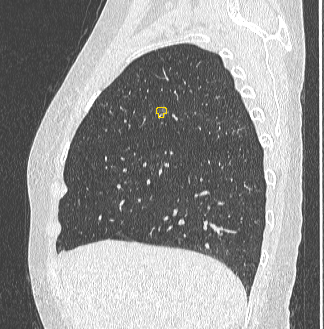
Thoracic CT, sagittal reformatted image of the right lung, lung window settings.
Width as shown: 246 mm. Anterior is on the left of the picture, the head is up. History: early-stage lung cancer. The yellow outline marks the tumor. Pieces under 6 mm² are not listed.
FINDINGS: A nodule is seen within the mid right lung, with aerated lung around it; it measures about 8 by 7 mm here. This plane passes near the tumor's edge.